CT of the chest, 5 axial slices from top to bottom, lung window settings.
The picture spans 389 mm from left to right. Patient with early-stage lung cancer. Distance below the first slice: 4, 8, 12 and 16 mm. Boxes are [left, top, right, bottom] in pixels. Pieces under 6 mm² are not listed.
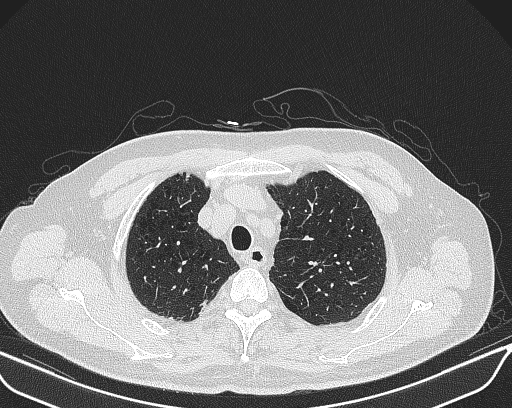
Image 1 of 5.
A nodule is seen in the upper left lung, surrounded by aerated lung; it measures about 6 by 6 mm here. The tumor is larger on the slices below. It lies within [355, 254, 361, 259].
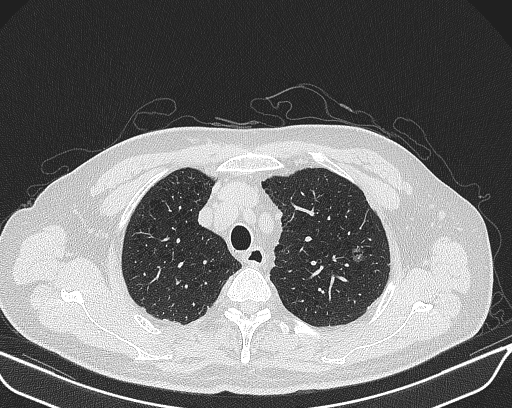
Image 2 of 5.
The nodule measures about 12 by 10 mm here. It lies within [352, 247, 364, 262].
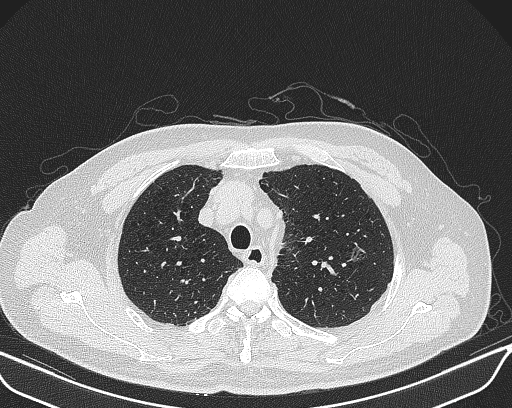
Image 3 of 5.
The nodule measures about 14 x 12 mm here. Position: [348, 247, 365, 261].
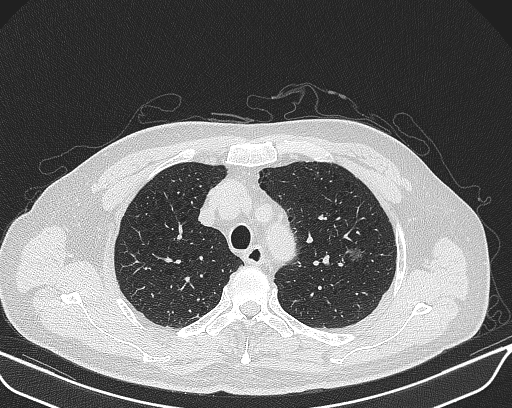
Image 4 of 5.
At this level it is about 1.2 x 1.2 cm. Position: [347, 247, 362, 262].
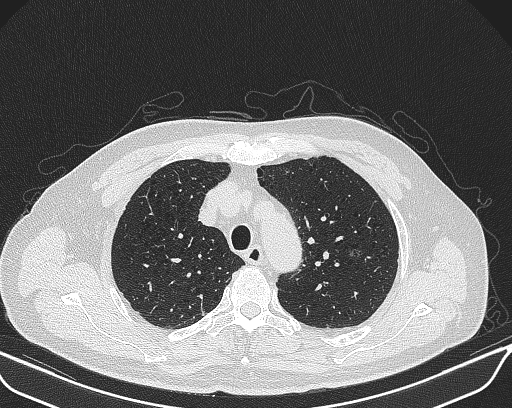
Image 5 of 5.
It measures about 11 by 9 mm on this slice. Position: [349, 249, 362, 259].
Impression: Nodule measuring 14 by 12 mm on its widest slice and 21 mm from top to bottom, volume about 1.5 mL. This is the known early-stage lung cancer.